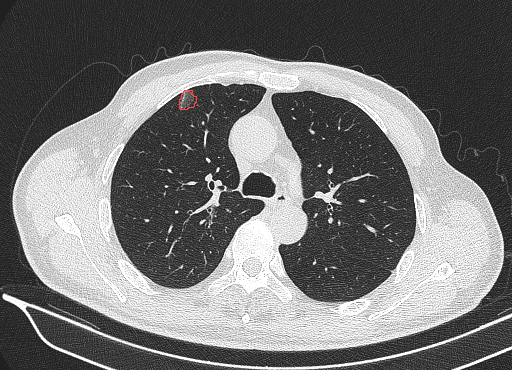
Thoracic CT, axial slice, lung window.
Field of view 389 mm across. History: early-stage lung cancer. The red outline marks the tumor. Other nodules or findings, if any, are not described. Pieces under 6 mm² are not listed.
Ground-glass nodule within the right lung, toward the front, about 1.6 x 1.2 cm in this plane. In keeping with the known early-stage lung cancer.